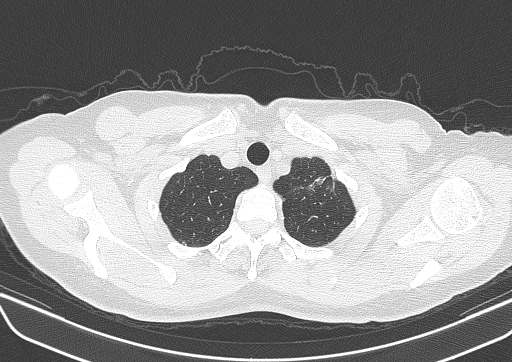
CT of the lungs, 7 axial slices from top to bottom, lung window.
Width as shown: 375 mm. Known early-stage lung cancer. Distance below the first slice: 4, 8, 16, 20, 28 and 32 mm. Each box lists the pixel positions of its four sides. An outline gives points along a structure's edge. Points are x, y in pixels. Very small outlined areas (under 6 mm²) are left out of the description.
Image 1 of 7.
There is a lesion in the upper left lung, surrounded by aerated lung, measuring about 9 x 6 mm on this slice. The tumor is larger on the slices below. It lies within left=308, top=181, right=317, bottom=190.
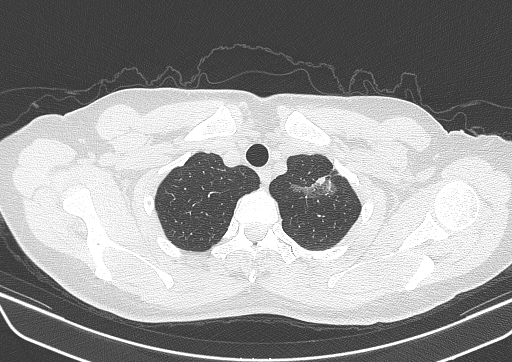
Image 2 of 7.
Mass in the upper left lung, about 3.2 x 1.6 cm in this plane. Its outline runs through (321, 177) (324, 178) (325, 184) (329, 182) (334, 188) (331, 194) (323, 193) (320, 195) (314, 194) (312, 196) (309, 196) (306, 192) (296, 192) (292, 188) (294, 184) (297, 184) (299, 186) (311, 186) (315, 184).
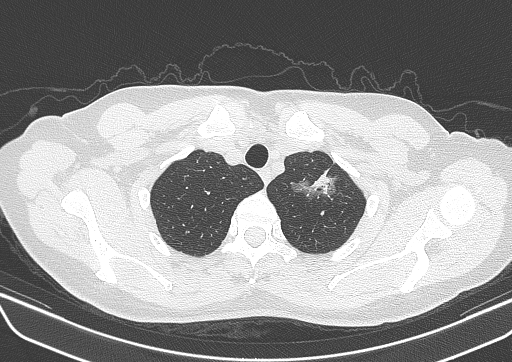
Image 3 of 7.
The mass measures about 34 x 20 mm here. Position: left=292, top=174, right=336, bottom=197.
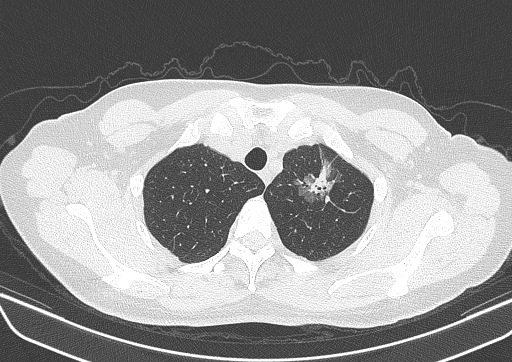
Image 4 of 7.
At this level it is about 34 by 29 mm. Its edge follows (325, 160) (330, 162) (331, 169) (339, 172) (339, 179) (333, 181) (334, 190) (325, 193) (330, 195) (329, 199) (307, 201) (305, 199) (306, 195) (299, 193) (295, 182) (298, 178) (303, 178) (307, 174) (312, 174) (315, 177) (319, 176) (323, 166) (322, 163).
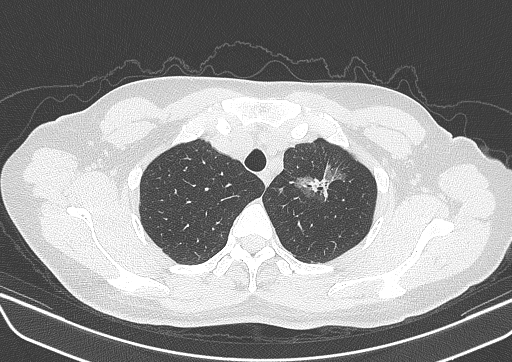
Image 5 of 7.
It measures about 38 by 26 mm on this slice. Outline: (333, 164) (343, 171) (346, 176) (345, 179) (338, 182) (332, 181) (327, 189) (329, 192) (327, 197) (323, 195) (315, 201) (310, 198) (307, 199) (297, 187) (296, 180) (305, 176) (310, 179) (316, 176) (321, 177) (325, 172) (323, 169) (327, 165) (330, 167).
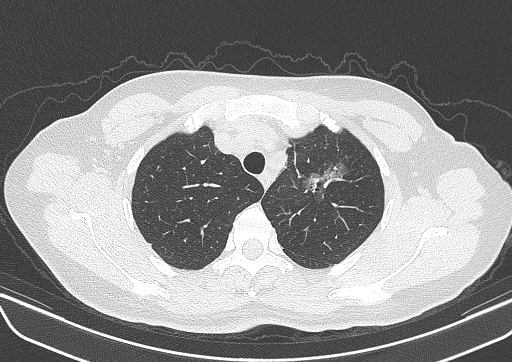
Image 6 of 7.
Mass within the upper left lung, with aerated lung around it, about 36 x 18 mm in this plane. It lies within left=302, top=163, right=347, bottom=193.
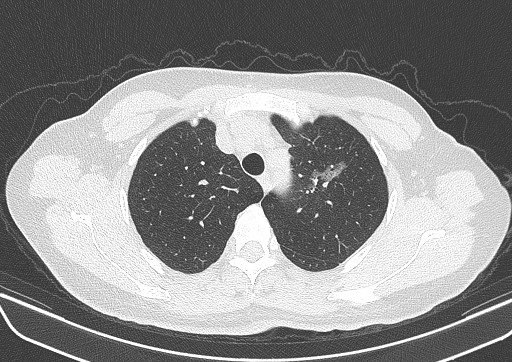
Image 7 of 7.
Two separate areas of tumor are outlined on this slice. The tumor lies in the upper left lung, surrounded by aerated lung. Part 1 measures about 3.0 x 1.5 cm. Part 2 measures about 6 by 6 mm. Part 1. Its edge follows (338, 163) (344, 165) (346, 169) (339, 174) (336, 180) (329, 186) (327, 187) (325, 186) (321, 188) (319, 185) (323, 181) (317, 177) (312, 181) (308, 179) (315, 172) (323, 175) (325, 173) (324, 171) (328, 167) (335, 166). Part 2. Position: left=309, top=184, right=316, bottom=190.
Summary: The mass measures 34 by 29 mm at its widest and spans 44 mm craniocaudally. This is the known early-stage lung cancer.